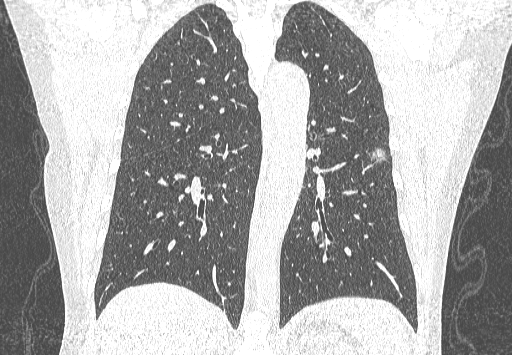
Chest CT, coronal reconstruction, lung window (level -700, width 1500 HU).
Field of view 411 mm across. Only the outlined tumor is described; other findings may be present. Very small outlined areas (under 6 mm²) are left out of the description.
FINDINGS: Nodule within the mid left lung, with aerated lung around it, about 16 by 16 mm in this plane.
IMPRESSION: Suspicious for primary lung cancer.